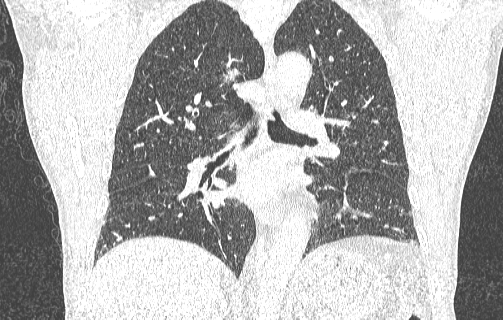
Thoracic CT, coronal reformatted image, lung window settings.
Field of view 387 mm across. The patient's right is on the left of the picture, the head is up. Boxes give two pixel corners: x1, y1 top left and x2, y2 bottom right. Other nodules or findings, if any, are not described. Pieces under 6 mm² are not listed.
Findings: This plane shows a solid nodule within the upper right lung, about 1.5 x 1.3 cm. Location on the image: x1=227 y1=62 x2=242 y2=80.
IMPRESSION: Suspicious for primary lung cancer.